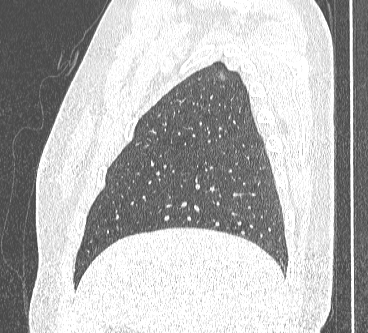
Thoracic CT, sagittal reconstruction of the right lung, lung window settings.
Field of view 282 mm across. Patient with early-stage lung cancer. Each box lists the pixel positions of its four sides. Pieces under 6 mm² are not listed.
Findings: Nodule within the upper right lung, with aerated lung around it, about 7 x 6 mm in this plane. This plane passes near the tumor's edge. Its bounding box is left=218, top=73, right=225, bottom=80.